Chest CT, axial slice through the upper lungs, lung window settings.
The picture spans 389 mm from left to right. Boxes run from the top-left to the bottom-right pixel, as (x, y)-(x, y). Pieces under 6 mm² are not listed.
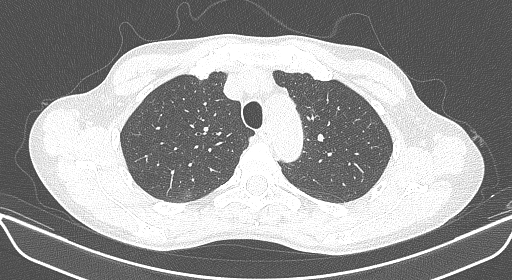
{"findings": "This slice shows a nodule within the upper right lung, posteriorly, about 12 by 11 mm. The tumor is larger on the slices below.", "position": "Its bounding box is (181, 191)-(194, 202)."}